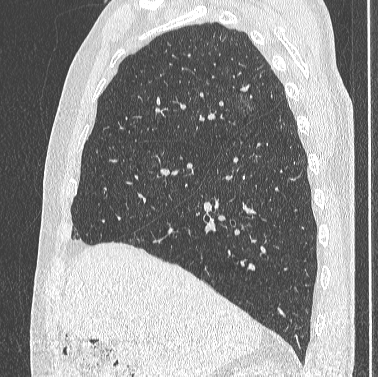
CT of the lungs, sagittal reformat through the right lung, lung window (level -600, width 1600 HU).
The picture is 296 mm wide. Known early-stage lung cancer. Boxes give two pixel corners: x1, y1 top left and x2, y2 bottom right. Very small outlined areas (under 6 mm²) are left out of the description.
Description: A nodule is seen in the right lung, surrounded by aerated lung, posteriorly; it measures about 19 x 18 mm here. Its bounding box is x1=236 y1=94 x2=256 y2=114.
IMPRESSION: In keeping with the known early-stage lung cancer.